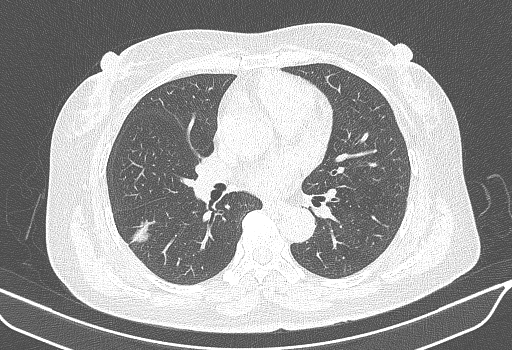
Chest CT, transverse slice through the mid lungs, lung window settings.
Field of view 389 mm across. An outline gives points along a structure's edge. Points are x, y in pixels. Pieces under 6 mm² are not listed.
A nodule is seen in the mid right lung, surrounded by aerated lung, posteriorly; it measures about 20 by 17 mm here. Its edge follows (143, 222) (148, 223) (150, 229) (153, 232) (151, 235) (154, 238) (154, 240) (152, 242) (150, 241) (144, 243) (141, 242) (138, 244) (135, 244) (132, 241) (133, 239) (132, 235) (134, 231) (138, 229) (141, 223). Primary lung cancer should be considered.